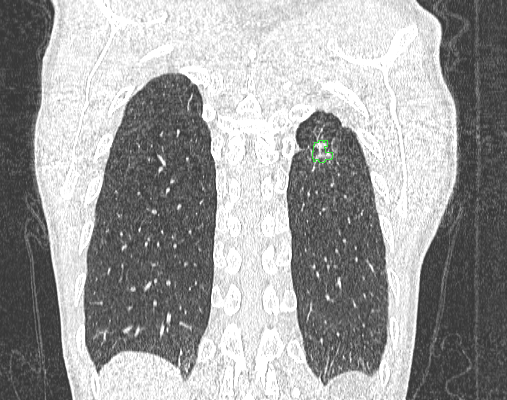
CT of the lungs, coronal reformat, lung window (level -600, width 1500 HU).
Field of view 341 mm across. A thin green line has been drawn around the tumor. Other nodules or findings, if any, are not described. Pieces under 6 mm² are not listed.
This plane shows a nodule in the mid left lung, surrounded by aerated lung, about 16 x 15 mm. Concerning for primary lung cancer.